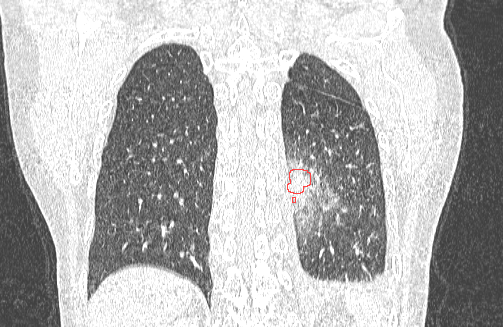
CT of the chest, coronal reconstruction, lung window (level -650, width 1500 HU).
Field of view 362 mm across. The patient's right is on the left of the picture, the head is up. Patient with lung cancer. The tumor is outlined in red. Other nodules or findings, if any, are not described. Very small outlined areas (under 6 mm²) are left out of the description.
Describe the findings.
Lesion in the left lung, about 19 by 16 mm in this plane. Only the margin of the tumor lies in this plane.